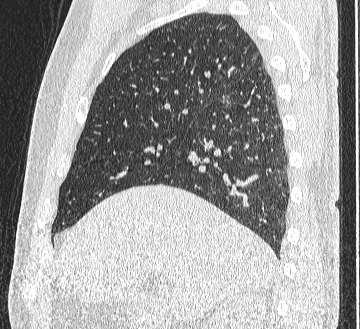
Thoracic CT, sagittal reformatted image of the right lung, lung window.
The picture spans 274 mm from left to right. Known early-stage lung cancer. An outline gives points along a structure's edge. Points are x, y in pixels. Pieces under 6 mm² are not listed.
This plane shows a nodule within the right lung, with aerated lung around it, posteriorly, about 12 by 8 mm. Its edge follows (223, 93) (223, 95) (228, 96) (228, 99) (231, 101) (232, 104) (230, 106) (227, 106) (226, 104) (224, 106) (223, 103) (221, 102) (221, 96) (223, 95). This is the known early-stage lung cancer.